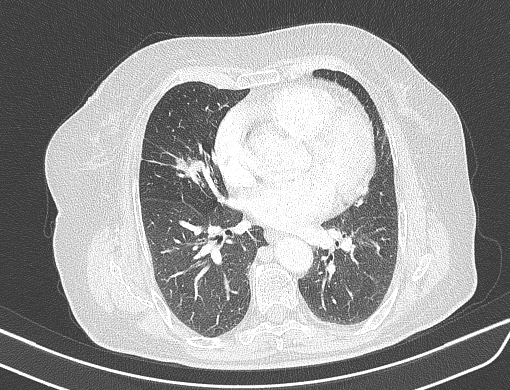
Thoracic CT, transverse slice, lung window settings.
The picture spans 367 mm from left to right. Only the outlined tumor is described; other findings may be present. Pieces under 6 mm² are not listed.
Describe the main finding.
Mass within the right lung, with aerated lung around it, about 32 by 20 mm in this plane. Suspicious for primary lung cancer.